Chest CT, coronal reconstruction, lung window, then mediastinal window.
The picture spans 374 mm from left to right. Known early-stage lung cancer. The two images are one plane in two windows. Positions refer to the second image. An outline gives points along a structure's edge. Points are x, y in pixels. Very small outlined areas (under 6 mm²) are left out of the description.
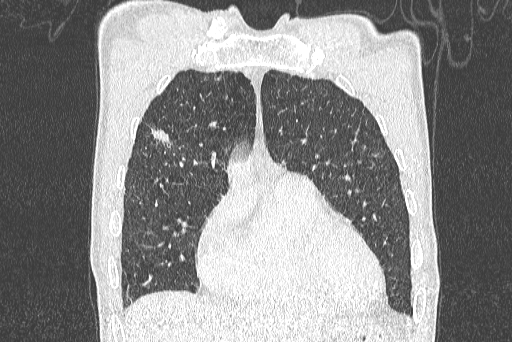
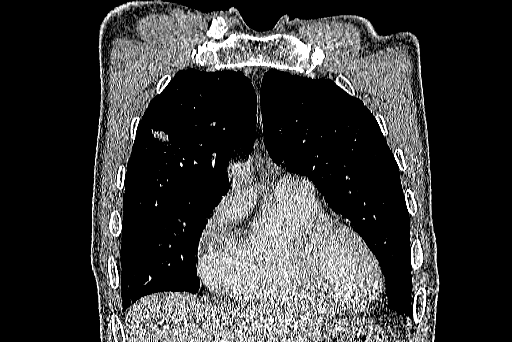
FINDINGS: This plane shows a solid nodule in the mid right lung, surrounded by aerated lung, about 1.9 x 1.4 cm. Its edge follows (151, 129) (163, 130) (163, 132) (166, 134) (167, 131) (167, 133) (169, 134) (168, 139) (172, 141) (172, 143) (167, 143) (165, 141) (164, 150) (164, 142) (160, 141) (157, 137) (154, 137) (152, 135).
Conclusion: In keeping with the known early-stage lung cancer.